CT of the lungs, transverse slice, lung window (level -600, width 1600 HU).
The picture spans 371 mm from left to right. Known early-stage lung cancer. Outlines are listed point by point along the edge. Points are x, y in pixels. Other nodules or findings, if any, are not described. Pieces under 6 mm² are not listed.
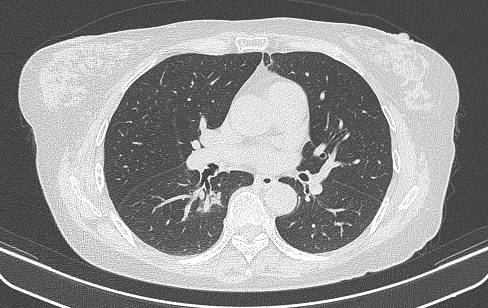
{"findings": "Solid lesion within the mid right lung, toward the back, about 26 by 19 mm in this plane.", "position": "Its outline runs through (217, 187) (220, 187) (219, 207) (214, 208) (213, 210) (207, 213) (197, 210) (196, 205) (197, 203) (201, 201) (199, 197) (200, 192) (204, 189) (207, 189) (209, 192) (211, 192) (212, 188).", "impression": "In keeping with the known early-stage lung cancer."}